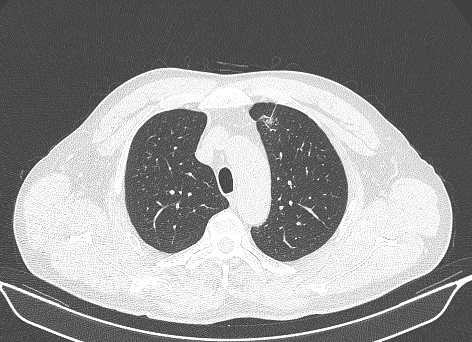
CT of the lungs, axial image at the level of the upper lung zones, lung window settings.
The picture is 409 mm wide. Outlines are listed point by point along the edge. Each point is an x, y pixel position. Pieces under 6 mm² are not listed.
There is a nodule in the upper left lung, toward the front, measuring about 16 x 12 mm on this slice. Its outline runs through 268,115 271,115 276,118 278,126 275,129 267,128 264,125 264,123 262,121 262,118 266,117. Suspicious for primary lung cancer.